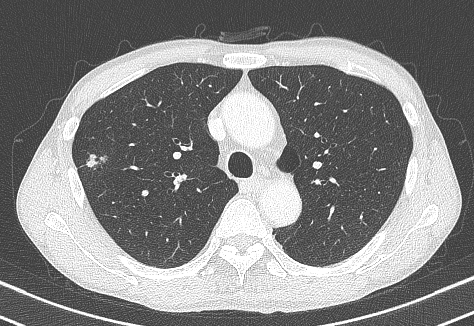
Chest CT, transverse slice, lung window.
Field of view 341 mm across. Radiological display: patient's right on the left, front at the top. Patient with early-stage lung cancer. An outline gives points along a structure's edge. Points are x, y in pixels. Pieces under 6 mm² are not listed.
FINDINGS: Nodule in the right lung, surrounded by aerated lung, about 17 by 11 mm in this plane. Its edge follows (91, 154) (96, 156) (98, 155) (100, 157) (101, 155) (104, 154) (106, 155) (107, 158) (104, 161) (101, 160) (99, 165) (96, 167) (90, 167) (86, 164) (85, 161).
Conclusion: In keeping with the known early-stage lung cancer.